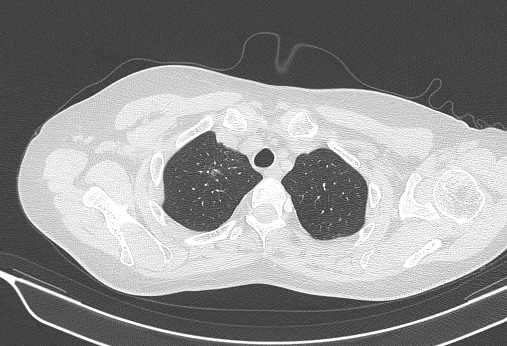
Chest CT, transverse slice through the upper lungs, lung window (level -600, width 1600 HU).
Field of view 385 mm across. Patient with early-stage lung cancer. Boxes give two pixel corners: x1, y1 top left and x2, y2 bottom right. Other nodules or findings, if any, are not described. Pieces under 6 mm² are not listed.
{"findings": "Nodule in the upper right lung, surrounded by aerated lung, about 9 by 8 mm in this plane. This slice lies near the lower end of the tumor.", "position": "Its bounding box is x1=209 y1=168 x2=219 y2=176."}